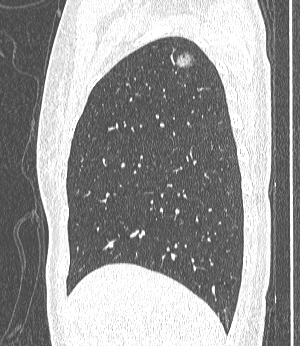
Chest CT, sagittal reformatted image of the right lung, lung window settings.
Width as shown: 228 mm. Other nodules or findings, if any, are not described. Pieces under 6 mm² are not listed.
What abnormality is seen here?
Nodule in the upper right lung, surrounded by aerated lung, about 1.7 x 1.3 cm in this plane. Concerning for primary lung cancer.